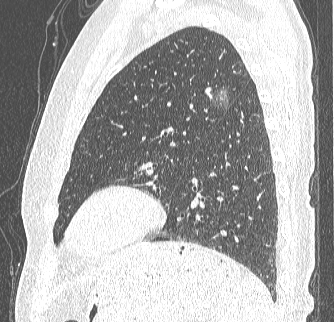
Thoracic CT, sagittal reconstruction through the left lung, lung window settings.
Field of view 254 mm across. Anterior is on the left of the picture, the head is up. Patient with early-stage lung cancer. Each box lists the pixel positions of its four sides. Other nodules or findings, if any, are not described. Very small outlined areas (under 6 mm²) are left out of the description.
{"findings": "This plane shows a nodule within the left lung, with aerated lung around it, toward the back, about 2.3 x 1.9 cm.", "position": "left=209, top=87, right=233, bottom=110.", "impression": "In keeping with the known early-stage lung cancer."}